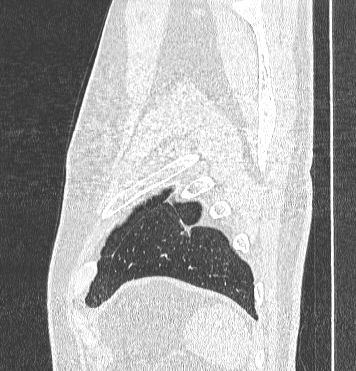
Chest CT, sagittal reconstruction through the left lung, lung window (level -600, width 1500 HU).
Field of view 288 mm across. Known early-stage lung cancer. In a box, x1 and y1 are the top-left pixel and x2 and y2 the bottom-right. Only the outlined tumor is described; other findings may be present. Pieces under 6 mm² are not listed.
Nodule within the lower left lung, with aerated lung around it, about 10 by 9 mm in this plane. Only the margin of the tumor lies in this plane. Its bounding box is x1=181 y1=228 x2=192 y2=236.